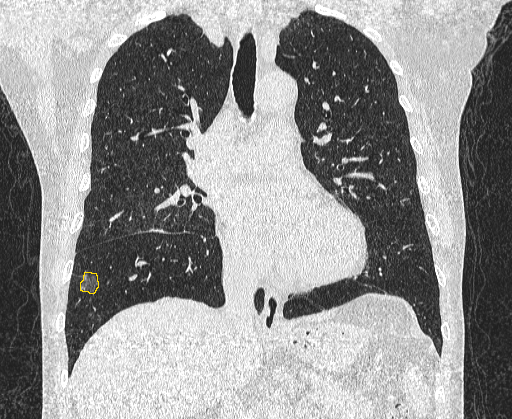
Chest CT, coronal reconstruction, lung window settings.
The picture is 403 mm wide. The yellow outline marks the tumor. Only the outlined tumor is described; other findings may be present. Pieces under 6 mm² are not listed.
- Findings: There is a nodule within the lower right lung, with aerated lung around it, measuring about 1.7 x 1.6 cm on this plane.
- Impression: Primary lung cancer should be considered.